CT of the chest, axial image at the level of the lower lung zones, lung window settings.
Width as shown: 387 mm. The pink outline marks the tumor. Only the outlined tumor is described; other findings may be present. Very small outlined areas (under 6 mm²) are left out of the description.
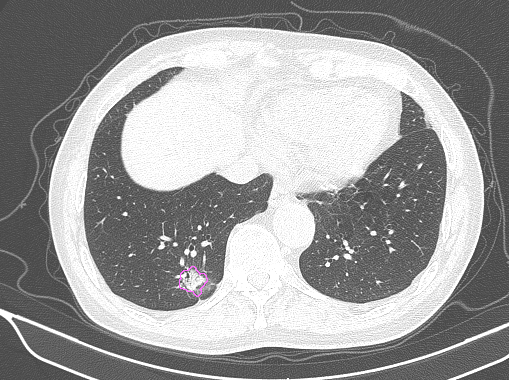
This slice shows a nodule in the lower right lung, surrounded by aerated lung, toward the back, about 22 x 21 mm. Primary lung cancer should be considered.